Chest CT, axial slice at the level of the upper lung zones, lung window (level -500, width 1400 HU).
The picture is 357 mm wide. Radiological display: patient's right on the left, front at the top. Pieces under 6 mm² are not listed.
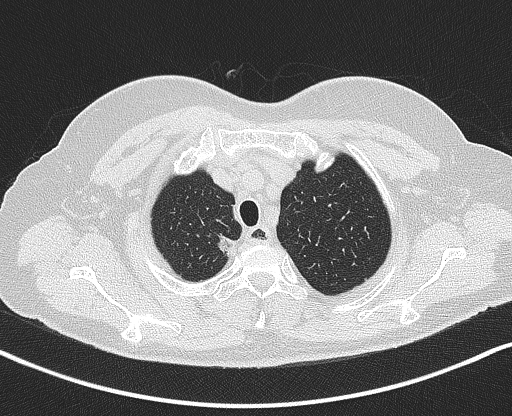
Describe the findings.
A lesion is seen within the upper right lung; it measures about 1.6 x 1.5 cm here. Primary lung cancer should be considered.